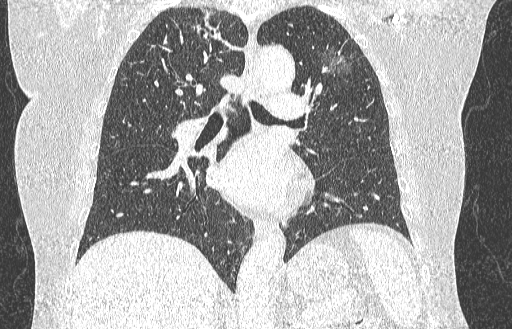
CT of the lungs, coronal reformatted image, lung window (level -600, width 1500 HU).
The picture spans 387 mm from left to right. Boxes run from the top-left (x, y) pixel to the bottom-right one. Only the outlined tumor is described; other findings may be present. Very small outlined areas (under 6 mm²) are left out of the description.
- Findings: This plane shows a lesion in the upper left lung, surrounded by aerated lung, about 2.5 x 1.9 cm.
- Position: It lies within (323, 46) to (350, 77).
- Impression: Concerning for primary lung cancer.